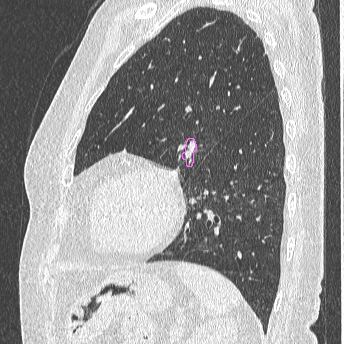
CT of the chest, sagittal reconstruction of the left lung, lung window (level -600, width 1600 HU).
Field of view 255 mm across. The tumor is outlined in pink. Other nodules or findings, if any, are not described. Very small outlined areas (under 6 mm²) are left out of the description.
Findings: Solid nodule in the mid left lung, surrounded by aerated lung, about 20 x 9 mm in this plane.
IMPRESSION: Concerning for primary lung cancer.